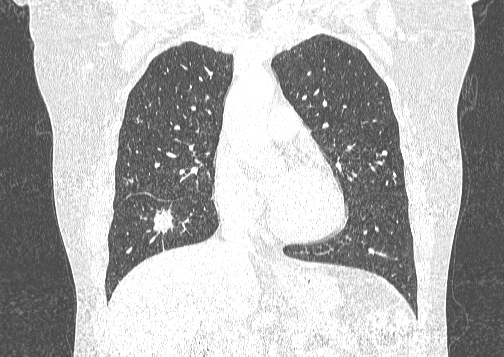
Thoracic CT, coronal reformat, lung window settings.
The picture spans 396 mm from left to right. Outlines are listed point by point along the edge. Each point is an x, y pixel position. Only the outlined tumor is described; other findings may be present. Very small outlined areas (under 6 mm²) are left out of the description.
Description: This plane shows a solid nodule within the lower right lung, with aerated lung around it, about 2.3 x 2.0 cm. Outline: 169,208 171,209 171,213 173,214 174,221 177,223 176,226 173,226 168,232 164,233 156,232 154,230 153,217 156,216 158,209 165,209 166,211.
Conclusion: Primary lung cancer should be considered.